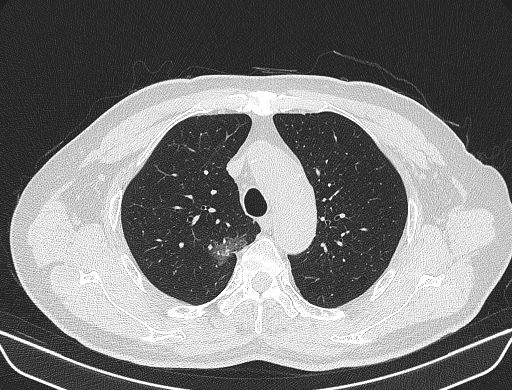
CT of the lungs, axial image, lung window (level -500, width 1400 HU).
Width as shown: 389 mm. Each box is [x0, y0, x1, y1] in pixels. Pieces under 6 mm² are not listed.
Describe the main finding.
A nodule is seen within the upper right lung; it measures about 3.0 x 2.0 cm here. Primary lung cancer should be considered.
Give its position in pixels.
Position: [209, 234, 245, 265].